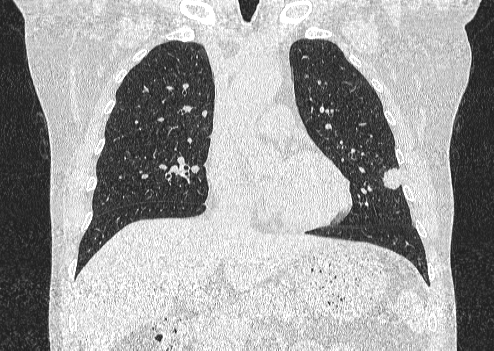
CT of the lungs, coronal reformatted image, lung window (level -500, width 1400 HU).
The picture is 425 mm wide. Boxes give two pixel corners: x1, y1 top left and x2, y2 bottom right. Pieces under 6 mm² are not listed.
There is a solid nodule in the left lung, measuring about 2.3 x 1.9 cm on this plane. Location on the image: x1=380 y1=166 x2=400 y2=191. Primary lung cancer should be considered.